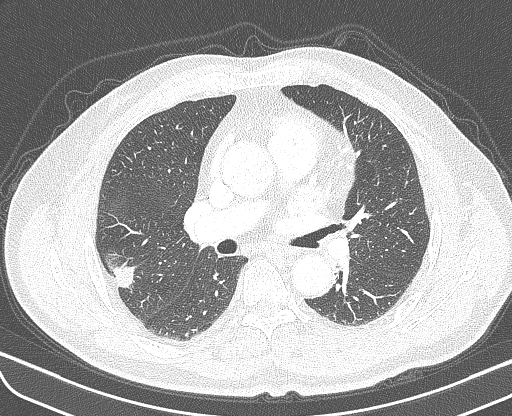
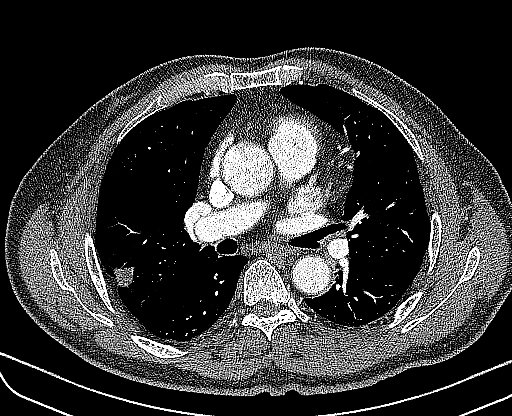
Thoracic CT, axial slice, shown in a lung window and a soft-tissue window.
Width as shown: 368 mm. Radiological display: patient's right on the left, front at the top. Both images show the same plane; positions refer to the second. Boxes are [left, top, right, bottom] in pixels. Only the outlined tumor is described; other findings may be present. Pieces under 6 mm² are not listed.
Description: There is a solid nodule within the mid right lung, posteriorly, measuring about 1.8 x 1.6 cm on this slice. It has a median density of about 25 HU. Location on the image: [114, 267, 133, 288].
Impression: Primary lung cancer should be considered.